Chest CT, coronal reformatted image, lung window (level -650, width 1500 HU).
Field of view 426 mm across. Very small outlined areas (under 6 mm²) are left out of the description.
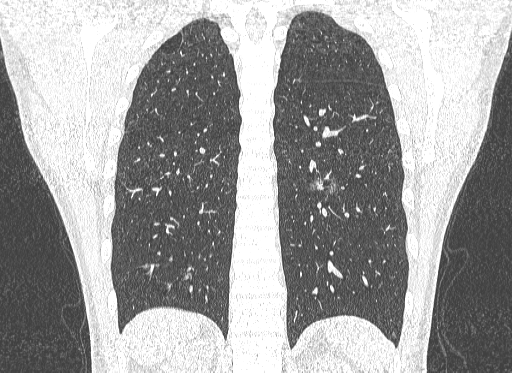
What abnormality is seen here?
There is a nodule in the mid left lung, surrounded by aerated lung, measuring about 24 by 15 mm on this plane. Suspicious for primary lung cancer.